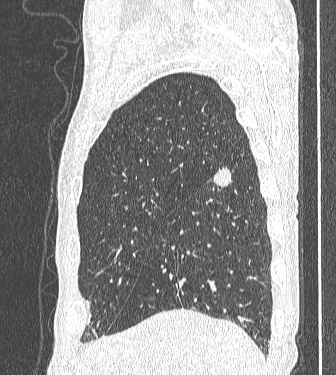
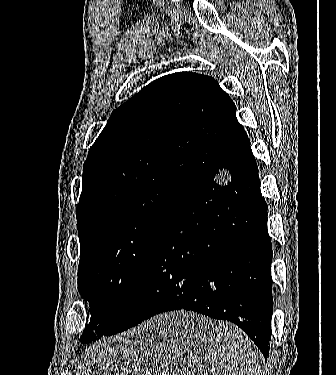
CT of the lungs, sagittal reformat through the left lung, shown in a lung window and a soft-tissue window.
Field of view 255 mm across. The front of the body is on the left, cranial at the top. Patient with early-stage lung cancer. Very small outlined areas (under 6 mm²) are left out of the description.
A solid nodule is seen within the mid left lung, with aerated lung around it, toward the back; it measures about 18 by 16 mm here. This is the known early-stage lung cancer.